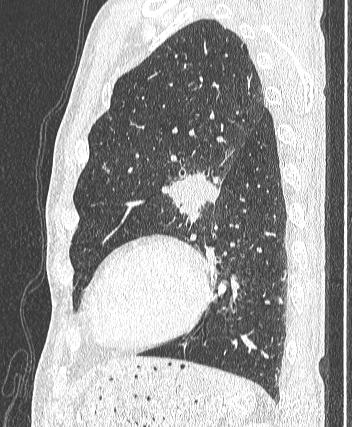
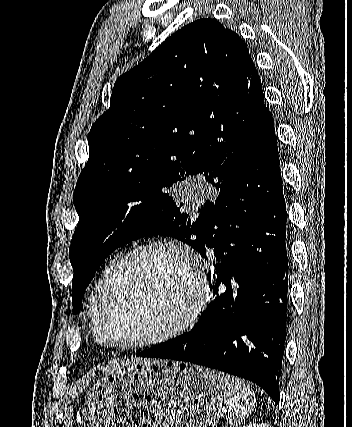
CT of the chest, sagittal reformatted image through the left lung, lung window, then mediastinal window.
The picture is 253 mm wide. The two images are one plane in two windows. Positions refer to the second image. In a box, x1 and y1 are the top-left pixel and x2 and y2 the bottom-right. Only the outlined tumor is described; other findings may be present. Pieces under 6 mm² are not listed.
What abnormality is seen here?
A solid mass is seen in the mid left lung, surrounded by aerated lung; it measures about 40 x 30 mm here. Primary lung cancer should be considered.
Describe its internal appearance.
It has a median CT number of about 25 HU.
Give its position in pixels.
It lies within x1=165 y1=174 x2=219 y2=213.